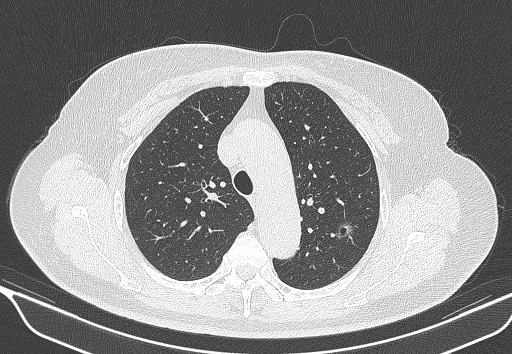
CT of the lungs, axial slice, lung window.
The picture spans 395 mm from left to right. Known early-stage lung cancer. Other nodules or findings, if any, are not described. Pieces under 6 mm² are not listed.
Description: This slice shows a nodule within the upper left lung, with aerated lung around it, posteriorly, about 1.6 x 1.5 cm.
Summary: In keeping with the known early-stage lung cancer.